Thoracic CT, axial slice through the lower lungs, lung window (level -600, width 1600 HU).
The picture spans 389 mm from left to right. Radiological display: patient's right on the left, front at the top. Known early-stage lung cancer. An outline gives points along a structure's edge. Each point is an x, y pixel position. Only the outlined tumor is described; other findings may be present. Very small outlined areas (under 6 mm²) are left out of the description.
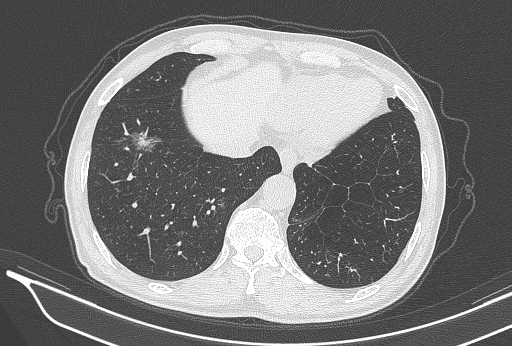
There is a nodule within the lower right lung, with aerated lung around it, measuring about 2.4 x 1.7 cm on this slice. Its outline runs through (141, 131) (144, 132) (147, 136) (158, 137) (162, 141) (161, 144) (157, 145) (154, 149) (148, 152) (145, 151) (144, 149) (137, 152) (135, 150) (134, 145) (135, 143) (132, 137) (133, 135). In keeping with the known early-stage lung cancer.